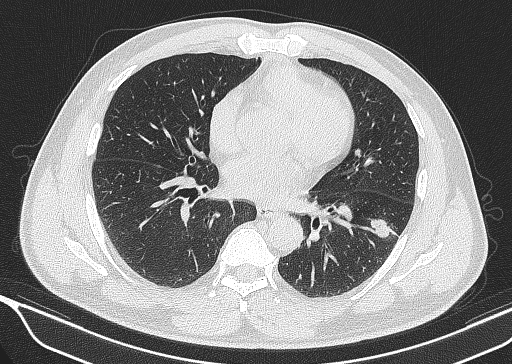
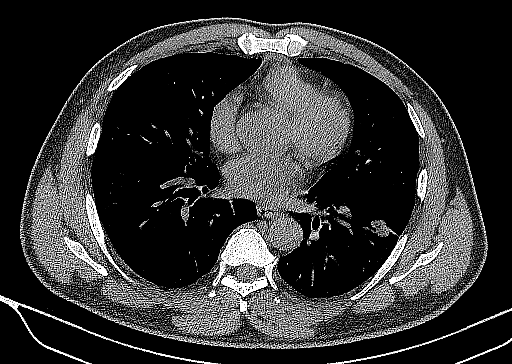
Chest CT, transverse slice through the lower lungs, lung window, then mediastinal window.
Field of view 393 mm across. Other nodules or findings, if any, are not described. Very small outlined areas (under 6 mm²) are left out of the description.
There is a solid nodule in the lower left lung, surrounded by aerated lung, toward the back, measuring about 18 x 11 mm on this slice. Concerning for primary lung cancer.